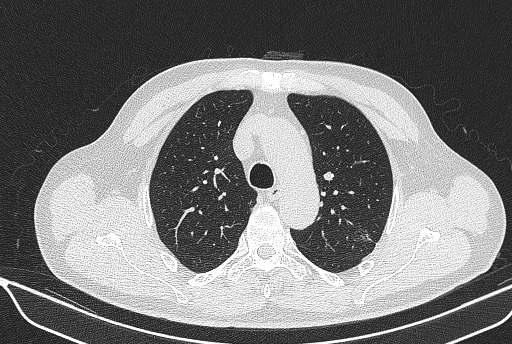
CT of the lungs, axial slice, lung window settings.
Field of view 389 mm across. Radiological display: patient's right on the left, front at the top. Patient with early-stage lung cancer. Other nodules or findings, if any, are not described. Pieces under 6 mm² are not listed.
A nodule is seen within the upper left lung, with aerated lung around it, posteriorly; it measures about 15 x 11 mm here. In keeping with the known early-stage lung cancer.